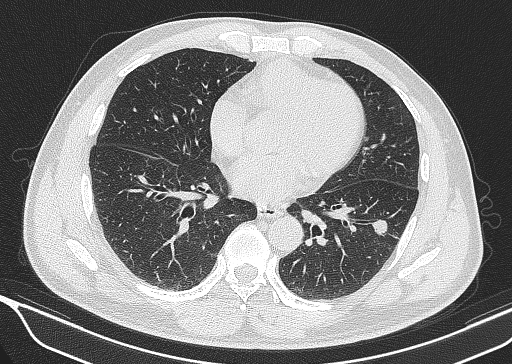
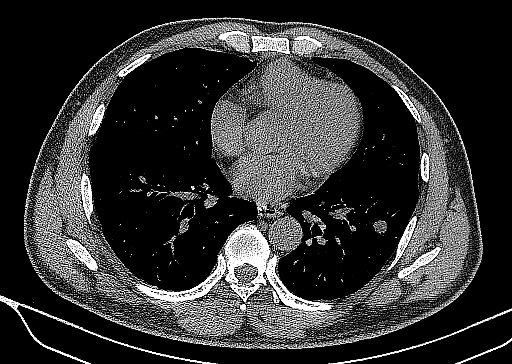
Thoracic CT, transverse slice, lung window, then mediastinal window.
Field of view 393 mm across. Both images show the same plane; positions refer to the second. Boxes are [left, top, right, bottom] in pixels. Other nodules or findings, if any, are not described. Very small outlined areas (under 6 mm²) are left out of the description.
This slice shows a solid nodule in the lower left lung, surrounded by aerated lung, posteriorly, about 15 by 12 mm. Position: [371, 219, 387, 233]. Primary lung cancer should be considered.